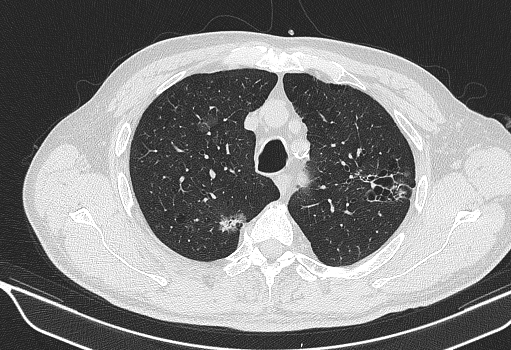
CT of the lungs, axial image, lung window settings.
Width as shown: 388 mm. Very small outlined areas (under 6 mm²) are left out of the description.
Findings: This slice shows a nodule in the upper right lung, toward the back, about 23 by 14 mm.
Impression: Concerning for primary lung cancer.